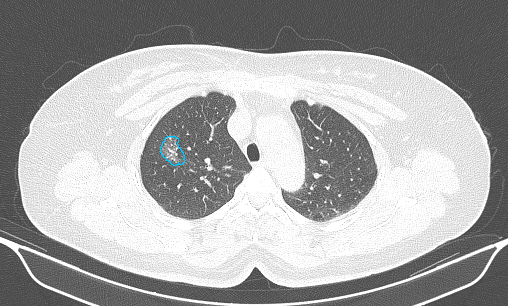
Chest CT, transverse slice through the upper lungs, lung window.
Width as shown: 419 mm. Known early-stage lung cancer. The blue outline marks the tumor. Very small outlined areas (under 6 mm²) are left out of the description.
A nodule is seen within the upper right lung, with aerated lung around it; it measures about 25 by 17 mm here. This is the known early-stage lung cancer.